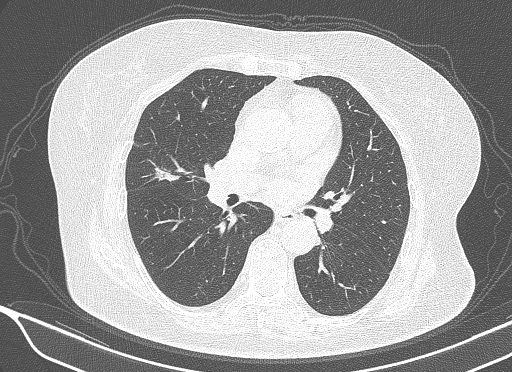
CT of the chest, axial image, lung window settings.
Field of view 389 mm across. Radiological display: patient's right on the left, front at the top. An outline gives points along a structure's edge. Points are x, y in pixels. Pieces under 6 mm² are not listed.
{"findings": "This slice shows a solid nodule in the mid right lung, surrounded by aerated lung, about 24 x 12 mm.", "position": "(154, 166) (157, 168) (165, 167) (174, 174) (179, 173) (181, 177) (175, 181) (173, 180) (161, 181) (152, 175) (151, 171).", "impression": "Suspicious for primary lung cancer."}